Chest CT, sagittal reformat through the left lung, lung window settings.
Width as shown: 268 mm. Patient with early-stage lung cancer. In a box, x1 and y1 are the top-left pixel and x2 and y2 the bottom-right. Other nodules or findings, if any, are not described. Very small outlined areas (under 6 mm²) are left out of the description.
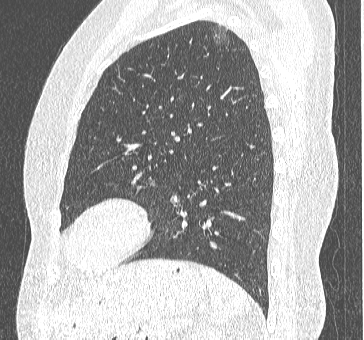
There is a ground-glass nodule within the upper left lung, posteriorly, measuring about 1.6 x 1.4 cm on this plane. Its bounding box is x1=211 y1=26 x2=229 y2=45. This is the known early-stage lung cancer.